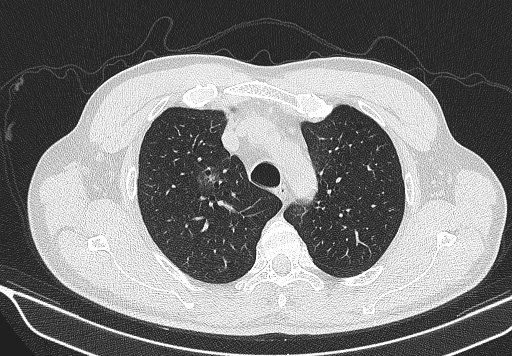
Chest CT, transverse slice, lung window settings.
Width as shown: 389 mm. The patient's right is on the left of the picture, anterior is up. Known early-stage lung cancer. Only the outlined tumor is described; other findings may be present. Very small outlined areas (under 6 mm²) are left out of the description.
Findings: Pure ground-glass nodule in the upper right lung, surrounded by aerated lung, about 2.2 x 1.7 cm in this plane.
Impression: In keeping with the known early-stage lung cancer.